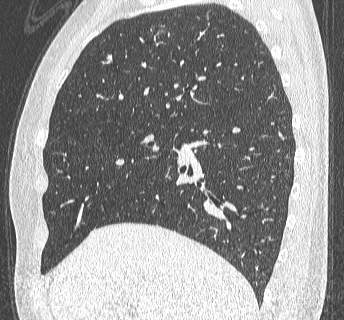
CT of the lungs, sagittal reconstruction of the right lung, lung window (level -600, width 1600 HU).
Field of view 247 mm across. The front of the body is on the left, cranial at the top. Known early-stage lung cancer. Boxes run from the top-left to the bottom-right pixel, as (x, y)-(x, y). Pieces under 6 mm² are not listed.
Findings: Nodule in the upper right lung, surrounded by aerated lung, about 10 x 9 mm in this plane. Position: (151, 25)-(162, 37).
Conclusion: This is the known early-stage lung cancer.